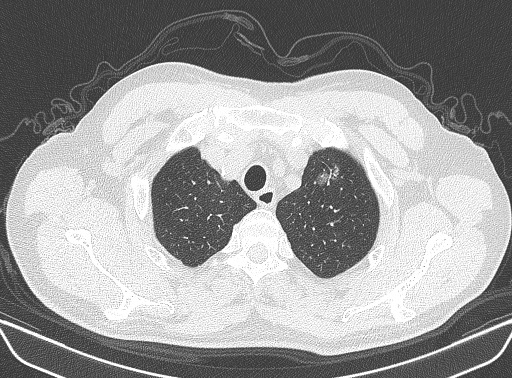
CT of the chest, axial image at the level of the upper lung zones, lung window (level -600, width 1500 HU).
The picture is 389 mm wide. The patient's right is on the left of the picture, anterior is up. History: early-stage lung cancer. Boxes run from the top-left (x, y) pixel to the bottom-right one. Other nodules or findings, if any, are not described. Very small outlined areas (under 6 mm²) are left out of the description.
On this image: Nodule in the upper left lung, surrounded by aerated lung, anteriorly, about 22 x 11 mm in this plane. It lies within (317, 165) to (340, 186).
IMPRESSION: This is the known early-stage lung cancer.